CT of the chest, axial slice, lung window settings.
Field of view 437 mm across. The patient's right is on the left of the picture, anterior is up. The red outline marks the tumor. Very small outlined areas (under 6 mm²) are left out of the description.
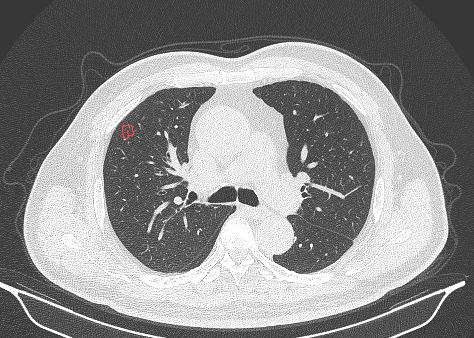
- Findings: There is a nodule within the right lung, with aerated lung around it, toward the front, measuring about 12 by 11 mm on this slice. The tumor is larger on the slices above.